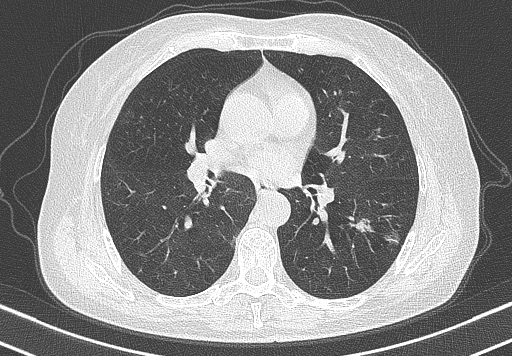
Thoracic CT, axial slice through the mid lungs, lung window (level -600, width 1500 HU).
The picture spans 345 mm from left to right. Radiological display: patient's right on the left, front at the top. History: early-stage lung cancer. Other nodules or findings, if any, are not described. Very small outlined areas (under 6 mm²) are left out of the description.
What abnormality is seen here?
This slice shows a solid nodule in the mid left lung, surrounded by aerated lung, posteriorly, about 18 x 13 mm. This is the known early-stage lung cancer.